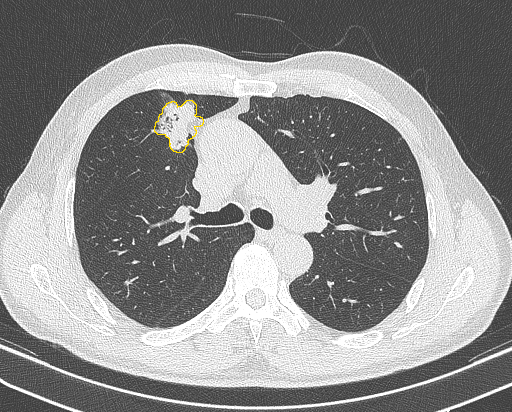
Thoracic CT, axial image, lung window (level -600, width 1600 HU).
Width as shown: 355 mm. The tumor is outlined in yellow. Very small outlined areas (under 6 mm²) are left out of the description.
On this image: Solid mass within the mid right lung, with aerated lung around it, toward the front, about 37 x 31 mm in this plane.
IMPRESSION: Primary lung cancer should be considered.